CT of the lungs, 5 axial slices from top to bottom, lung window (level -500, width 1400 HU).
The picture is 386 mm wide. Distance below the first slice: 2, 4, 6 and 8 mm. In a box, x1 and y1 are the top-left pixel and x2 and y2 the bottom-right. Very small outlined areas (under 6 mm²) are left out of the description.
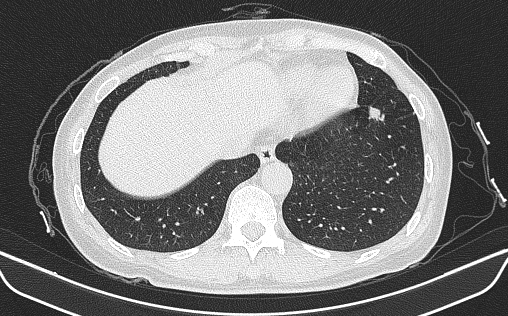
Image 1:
There is a solid nodule in the lower left lung, surrounded by aerated lung, toward the front, measuring about 14 x 9 mm on this slice. It lies within x1=368 y1=108 x2=383 y2=120.
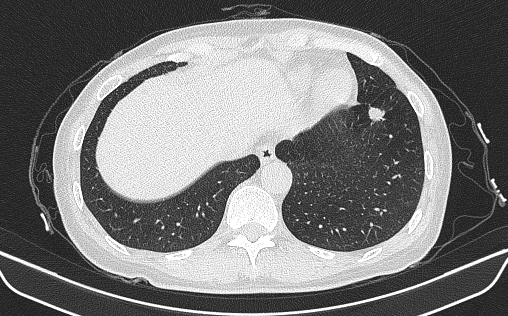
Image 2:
It measures about 1.5 x 1.3 cm on this slice. It lies within x1=367 y1=105 x2=386 y2=121.
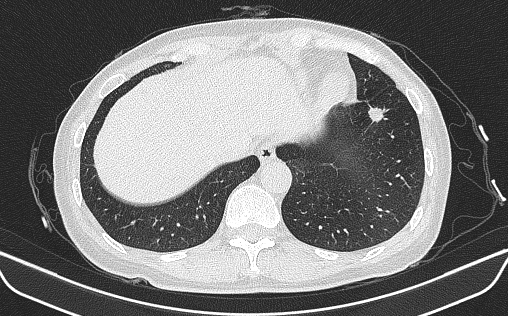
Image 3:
At this level it is about 16 by 13 mm. It lies within x1=366 y1=105 x2=386 y2=122.
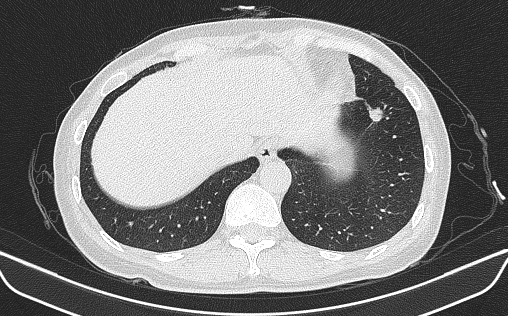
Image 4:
It measures about 14 x 12 mm on this slice. Its bounding box is x1=367 y1=106 x2=383 y2=122.
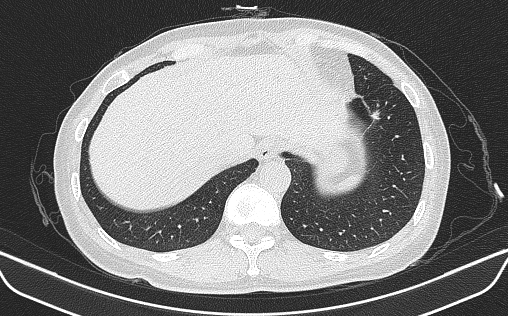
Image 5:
The solid nodule measures about 12 by 9 mm here. Position: x1=370 y1=107 x2=381 y2=121.
IMPRESSION: Solid nodule measuring 16 by 13 mm on its widest slice and 12 mm from top to bottom, volume about 1.1 mL. Suspicious for primary lung cancer.